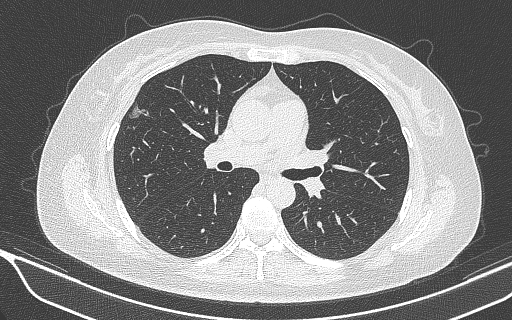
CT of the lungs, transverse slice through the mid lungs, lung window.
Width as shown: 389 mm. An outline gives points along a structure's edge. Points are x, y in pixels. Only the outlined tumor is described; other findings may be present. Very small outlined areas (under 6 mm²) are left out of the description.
{"findings": "There is a nodule in the mid right lung, anteriorly, measuring about 17 x 12 mm on this slice.", "position": "Its edge follows (142, 100) (145, 103) (140, 108) (141, 109) (145, 108) (147, 111) (145, 113) (139, 114) (136, 119) (132, 118) (129, 113) (133, 110) (135, 105).", "impression": "Concerning for primary lung cancer."}